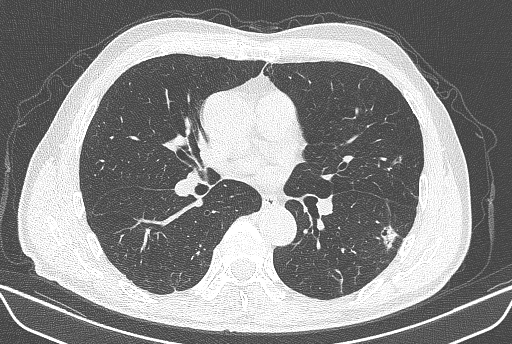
Chest CT, axial image through the mid lungs, lung window (level -650, width 1500 HU).
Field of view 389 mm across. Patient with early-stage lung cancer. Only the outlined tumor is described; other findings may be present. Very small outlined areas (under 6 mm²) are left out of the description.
{"findings": "Nodule within the mid left lung, with aerated lung around it, posteriorly, about 24 x 14 mm in this plane.", "impression": "This is the known early-stage lung cancer."}